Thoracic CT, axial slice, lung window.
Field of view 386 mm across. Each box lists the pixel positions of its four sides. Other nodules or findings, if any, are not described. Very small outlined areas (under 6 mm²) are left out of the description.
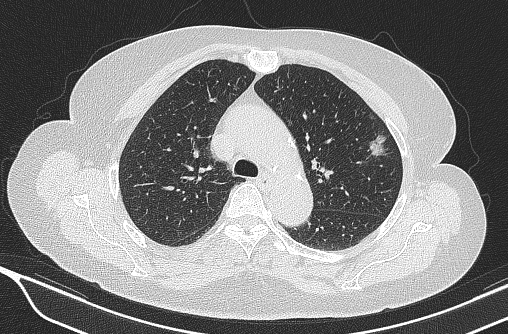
Findings: Nodule in the left lung, surrounded by aerated lung, about 1.8 x 1.7 cm in this plane. Location on the image: left=368, top=135, right=388, bottom=157.
Impression: Suspicious for primary lung cancer.